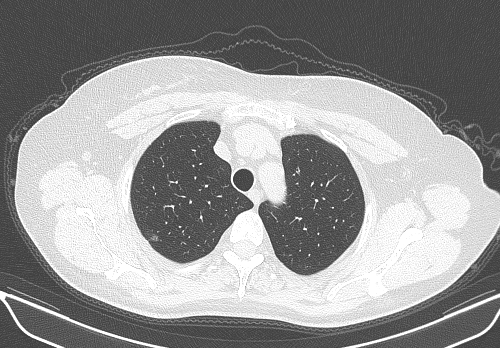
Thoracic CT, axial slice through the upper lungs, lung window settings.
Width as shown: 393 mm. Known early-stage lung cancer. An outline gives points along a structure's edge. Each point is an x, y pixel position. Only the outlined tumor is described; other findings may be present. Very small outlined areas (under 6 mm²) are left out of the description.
Description: Nodule within the upper right lung, with aerated lung around it, posteriorly, about 10 by 10 mm in this plane. Outline: (151, 231) (153, 232) (156, 231) (158, 233) (160, 237) (159, 240) (157, 241) (155, 240) (153, 242) (150, 240) (151, 236) (149, 233).
Summary: In keeping with the known early-stage lung cancer.